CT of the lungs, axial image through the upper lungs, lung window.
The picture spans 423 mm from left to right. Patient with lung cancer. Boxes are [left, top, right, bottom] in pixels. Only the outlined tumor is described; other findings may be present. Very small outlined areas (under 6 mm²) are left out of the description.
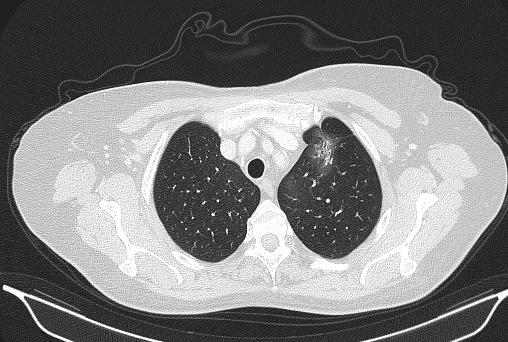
Mass within the upper left lung, with aerated lung around it, anteriorly, about 40 by 30 mm in this plane. Its bounding box is [307, 128, 340, 175]. This is the known lung cancer.